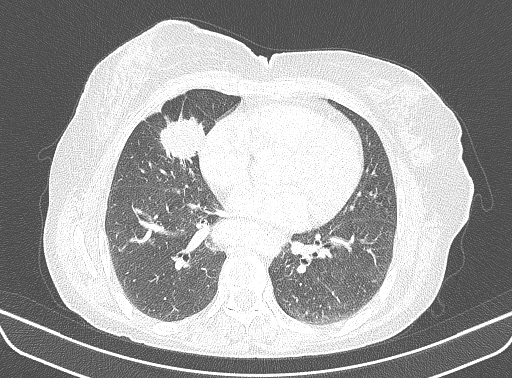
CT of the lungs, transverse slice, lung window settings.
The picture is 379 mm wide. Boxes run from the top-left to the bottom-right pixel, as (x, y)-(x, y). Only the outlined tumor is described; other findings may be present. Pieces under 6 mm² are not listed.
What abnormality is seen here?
A solid mass is seen in the right lung, toward the front; it measures about 35 by 32 mm here. Suspicious for primary lung cancer.
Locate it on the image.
Location on the image: (160, 117)-(204, 160).